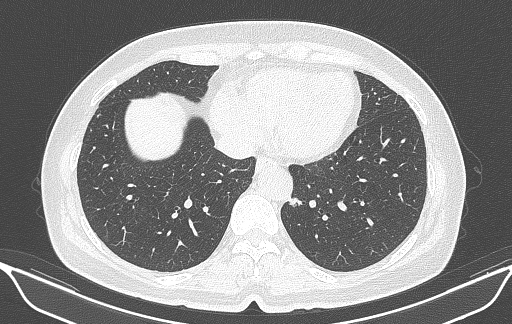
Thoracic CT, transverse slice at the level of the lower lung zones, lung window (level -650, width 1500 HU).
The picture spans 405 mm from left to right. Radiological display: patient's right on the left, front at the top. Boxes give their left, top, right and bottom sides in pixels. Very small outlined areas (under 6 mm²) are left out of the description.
Solid nodule in the lower left lung, about 12 x 9 mm in this plane. Location on the image: left=290, top=196, right=303, bottom=206. Primary lung cancer should be considered.